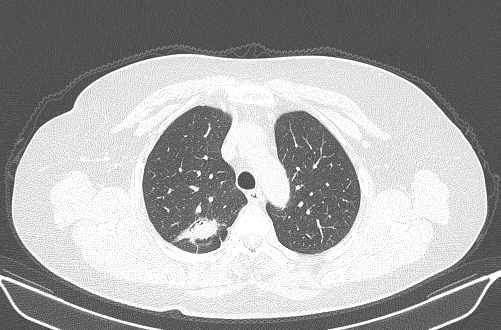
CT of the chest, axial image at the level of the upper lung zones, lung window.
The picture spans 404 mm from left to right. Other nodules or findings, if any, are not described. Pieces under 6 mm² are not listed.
Description: Solid mass within the upper right lung, toward the back, about 33 x 21 mm in this plane.
Summary: Concerning for primary lung cancer.